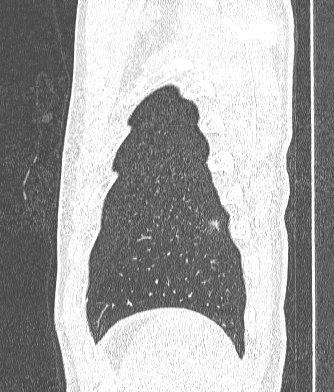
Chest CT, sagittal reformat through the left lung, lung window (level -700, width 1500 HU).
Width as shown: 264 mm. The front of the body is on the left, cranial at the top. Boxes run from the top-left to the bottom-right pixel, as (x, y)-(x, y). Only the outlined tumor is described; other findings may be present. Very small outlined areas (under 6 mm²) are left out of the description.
This plane shows a nodule in the lower left lung, surrounded by aerated lung, posteriorly, about 1.4 x 1.3 cm. It lies within (208, 219)-(220, 233). Primary lung cancer should be considered.